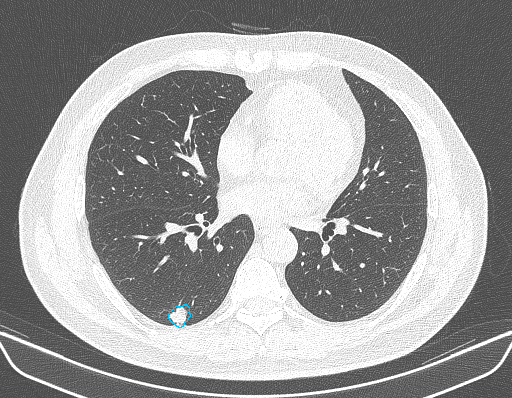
CT of the lungs, transverse slice, lung window (level -700, width 1500 HU).
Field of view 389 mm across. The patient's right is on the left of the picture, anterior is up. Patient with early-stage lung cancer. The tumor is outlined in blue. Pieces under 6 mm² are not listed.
On this image: This slice shows a nodule within the right lung, posteriorly, about 1.7 x 1.6 cm.
IMPRESSION: In keeping with the known early-stage lung cancer.